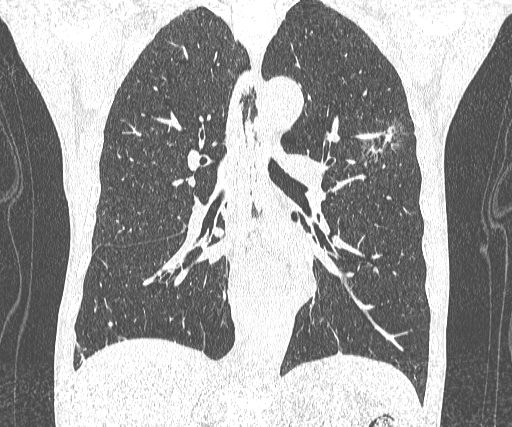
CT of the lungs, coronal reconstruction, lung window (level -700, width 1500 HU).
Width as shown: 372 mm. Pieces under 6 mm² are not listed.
- Findings: Nodule within the left lung, with aerated lung around it, about 41 by 24 mm in this plane.
- Impression: Concerning for primary lung cancer.